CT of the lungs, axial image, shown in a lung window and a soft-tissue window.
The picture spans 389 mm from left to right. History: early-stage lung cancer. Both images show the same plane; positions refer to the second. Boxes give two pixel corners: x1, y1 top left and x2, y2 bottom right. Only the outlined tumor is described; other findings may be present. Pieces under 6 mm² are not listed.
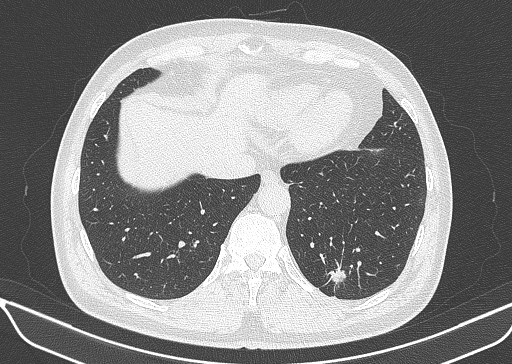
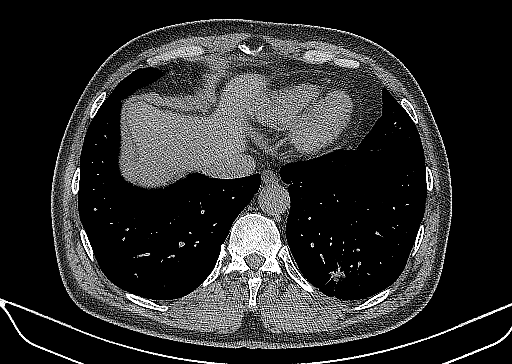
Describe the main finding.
A nodule is seen in the lower left lung, surrounded by aerated lung, posteriorly; it measures about 1.4 x 1.2 cm here. The tumor is larger on the slices above.
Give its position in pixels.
Location on the image: x1=329 y1=267 x2=346 y2=282.